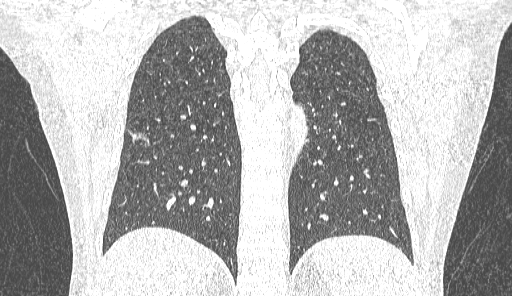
Chest CT, coronal reformatted image, lung window settings.
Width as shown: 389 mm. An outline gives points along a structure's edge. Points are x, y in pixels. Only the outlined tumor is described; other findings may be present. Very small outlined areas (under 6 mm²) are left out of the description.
A nodule is seen in the mid right lung, surrounded by aerated lung; it measures about 20 by 13 mm here. Outline: 134,130 146,130 147,133 155,138 155,144 152,146 149,146 145,142 144,145 142,145 142,143 144,142 143,140 133,140 132,136. Suspicious for primary lung cancer.